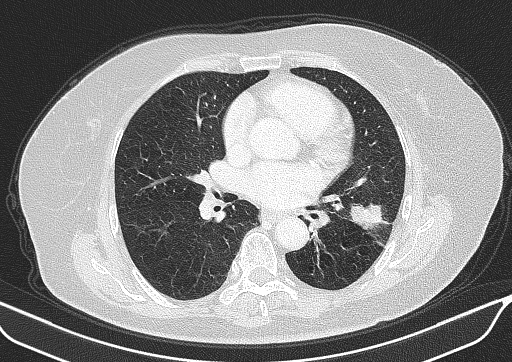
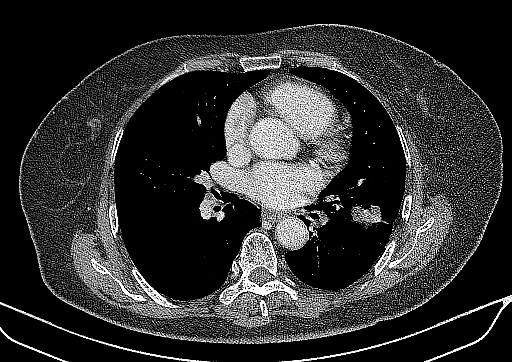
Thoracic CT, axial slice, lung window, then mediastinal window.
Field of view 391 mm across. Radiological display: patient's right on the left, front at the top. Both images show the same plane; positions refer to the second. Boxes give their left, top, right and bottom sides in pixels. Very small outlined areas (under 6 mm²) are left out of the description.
Description: A solid nodule is seen within the left lung, with aerated lung around it; it measures about 26 by 22 mm here. It has a median CT number of about 30 HU. Location on the image: left=350, top=205, right=382, bottom=230.
Impression: Concerning for primary lung cancer.